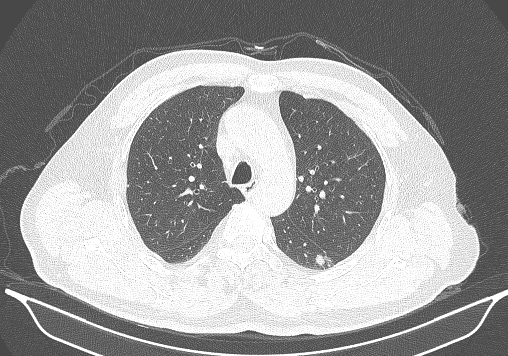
CT of the lungs, axial slice, lung window (level -700, width 1500 HU).
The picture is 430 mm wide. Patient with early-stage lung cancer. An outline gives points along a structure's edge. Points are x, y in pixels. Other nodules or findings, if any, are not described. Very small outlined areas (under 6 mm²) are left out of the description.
This slice shows a nodule in the left lung, posteriorly, about 14 by 10 mm. Outline: 319,254 327,258 329,263 328,266 326,267 320,266 319,263 316,260 316,257. In keeping with the known early-stage lung cancer.